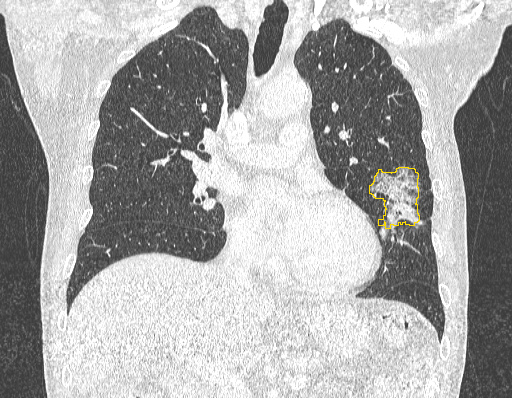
CT of the lungs, coronal reconstruction, lung window.
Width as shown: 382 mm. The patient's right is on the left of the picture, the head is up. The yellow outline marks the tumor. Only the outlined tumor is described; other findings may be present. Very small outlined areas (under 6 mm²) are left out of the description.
A mass is seen in the left lung, surrounded by aerated lung; it measures about 49 x 45 mm here. Concerning for primary lung cancer.